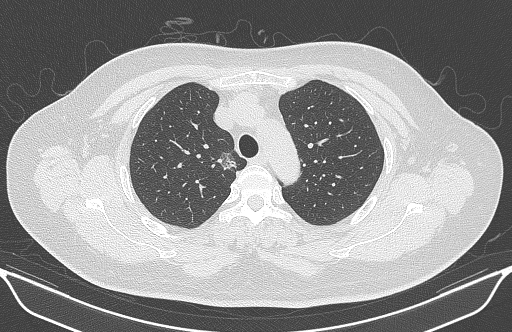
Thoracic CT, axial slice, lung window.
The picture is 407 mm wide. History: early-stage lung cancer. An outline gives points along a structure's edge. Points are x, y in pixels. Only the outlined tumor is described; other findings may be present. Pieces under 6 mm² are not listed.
On this image: Nodule in the upper right lung, about 16 by 13 mm in this plane. Outline: 226,152 232,153 233,155 232,157 235,161 234,167 231,170 228,168 225,168 220,163 221,154.
IMPRESSION: In keeping with the known early-stage lung cancer.